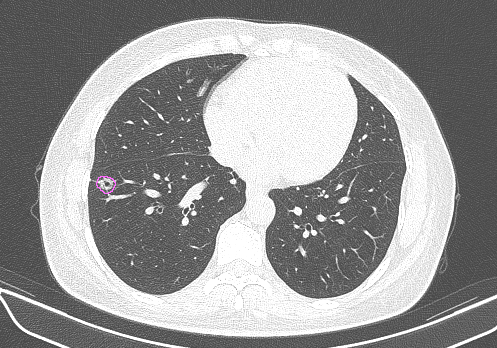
Thoracic CT, transverse slice, lung window settings.
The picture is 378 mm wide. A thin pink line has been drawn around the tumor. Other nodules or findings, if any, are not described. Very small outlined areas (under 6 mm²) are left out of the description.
Nodule in the lower right lung, surrounded by aerated lung, about 14 by 12 mm in this plane. Primary lung cancer should be considered.